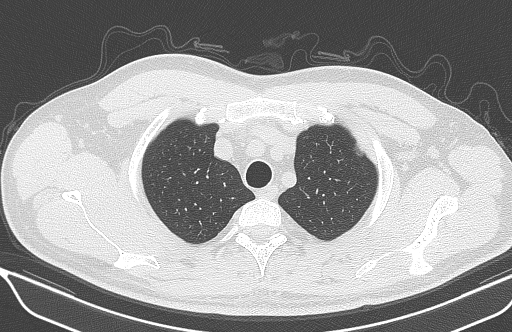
Thoracic CT, axial slice at the level of the upper lung zones, lung window settings.
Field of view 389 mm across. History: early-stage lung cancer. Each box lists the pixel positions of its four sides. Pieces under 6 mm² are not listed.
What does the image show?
A nodule is seen in the upper left lung, toward the front; it measures about 10 by 7 mm here. In keeping with the known early-stage lung cancer.
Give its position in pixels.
Location on the image: left=352, top=145, right=362, bottom=157.